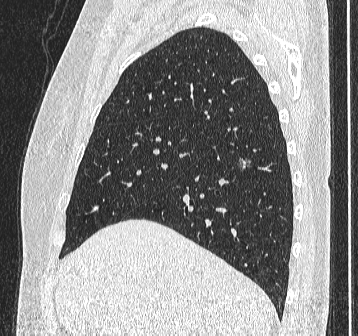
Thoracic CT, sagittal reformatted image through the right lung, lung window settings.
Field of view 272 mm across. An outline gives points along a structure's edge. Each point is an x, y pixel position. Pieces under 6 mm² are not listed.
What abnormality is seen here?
This plane shows a nodule within the mid right lung, with aerated lung around it, posteriorly, about 13 by 11 mm. Concerning for primary lung cancer.
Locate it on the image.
Its edge follows 242,155 244,157 246,155 248,158 250,158 251,162 249,165 246,165 243,167 243,169 239,170 237,167 237,161.